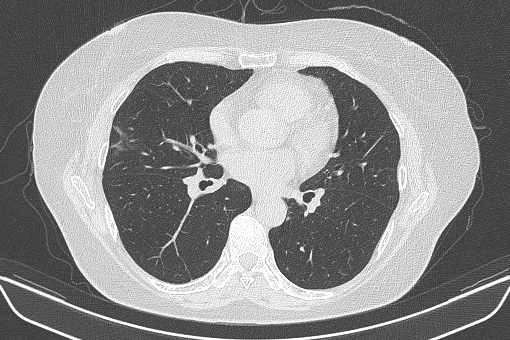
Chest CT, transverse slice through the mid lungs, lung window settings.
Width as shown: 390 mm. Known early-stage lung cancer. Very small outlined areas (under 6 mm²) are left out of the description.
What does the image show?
This slice shows a nodule within the mid right lung, about 20 x 17 mm. In keeping with the known early-stage lung cancer.